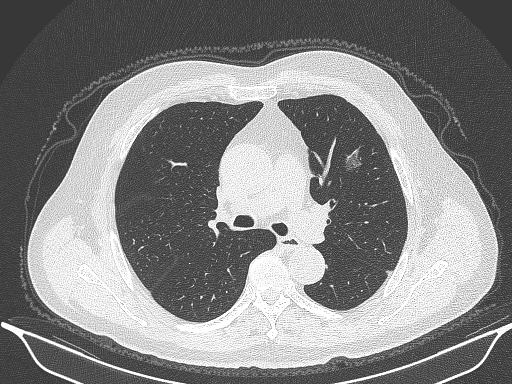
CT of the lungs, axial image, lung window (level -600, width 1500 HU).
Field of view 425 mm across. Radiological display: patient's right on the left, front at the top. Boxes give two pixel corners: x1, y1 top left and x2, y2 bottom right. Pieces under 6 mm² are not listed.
Nodule within the left lung, with aerated lung around it, toward the front, about 20 x 17 mm in this plane. Location on the image: x1=344 y1=151 x2=363 y2=173. Suspicious for primary lung cancer.